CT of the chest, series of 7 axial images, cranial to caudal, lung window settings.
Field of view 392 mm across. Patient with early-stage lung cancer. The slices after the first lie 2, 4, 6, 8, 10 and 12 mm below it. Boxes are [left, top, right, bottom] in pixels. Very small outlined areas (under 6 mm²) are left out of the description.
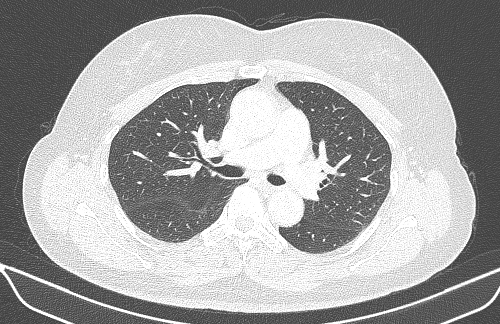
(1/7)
This slice shows a nodule within the mid right lung, posteriorly, about 11 x 9 mm. This slice lies near the upper end of the tumor. Position: [197, 201, 207, 214].
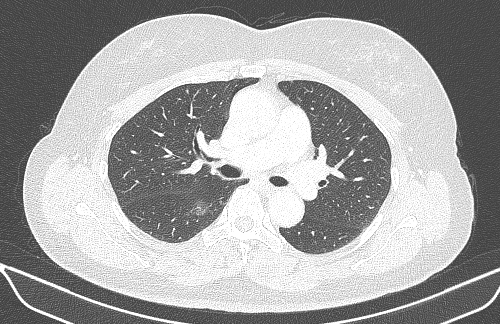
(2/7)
At this level it is about 1.7 x 1.3 cm.
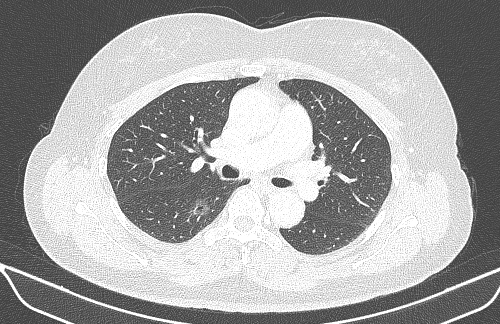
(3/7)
The nodule measures about 20 by 15 mm here.
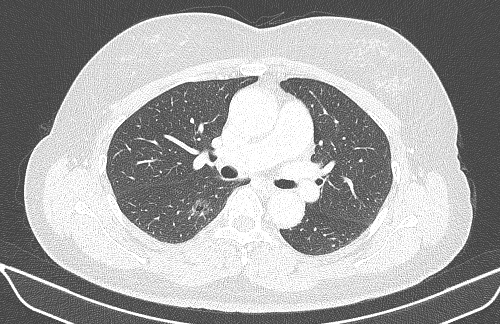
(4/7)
At this level it is about 18 x 16 mm.
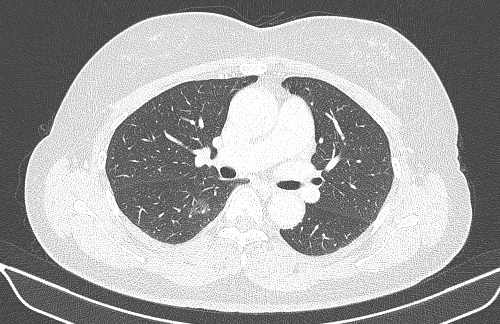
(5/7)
The nodule measures about 19 by 15 mm here.
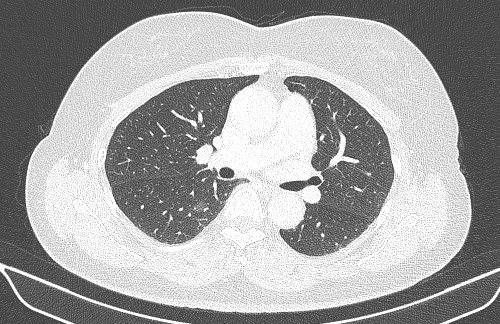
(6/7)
It measures about 1.8 x 1.0 cm on this slice.
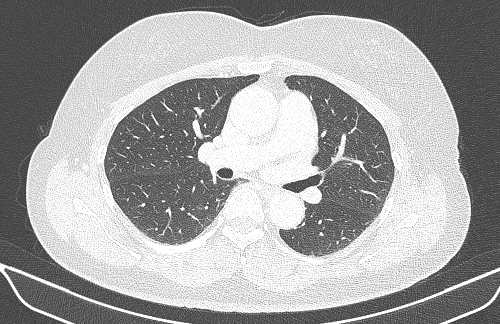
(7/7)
There is a nodule in the mid right lung, surrounded by aerated lung, posteriorly, measuring about 9 x 6 mm on this slice. This slice lies near the lower end of the tumor. Its bounding box is [193, 204, 201, 212].
IMPRESSION: The nodule measures 20 x 15 mm at its widest and spans 16 mm craniocaudally. This is the known early-stage lung cancer.